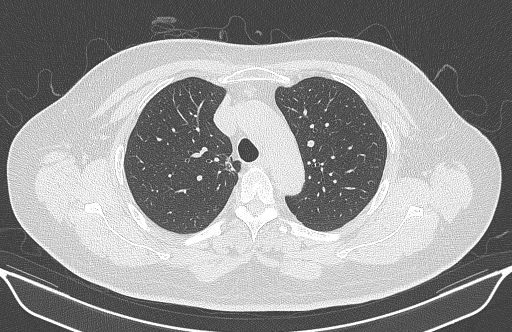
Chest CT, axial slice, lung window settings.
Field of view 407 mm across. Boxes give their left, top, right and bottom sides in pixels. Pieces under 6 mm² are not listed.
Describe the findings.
A nodule is seen within the upper right lung; it measures about 14 by 8 mm here. Suspicious for primary lung cancer.
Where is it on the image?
Location on the image: left=223, top=158, right=237, bottom=171.